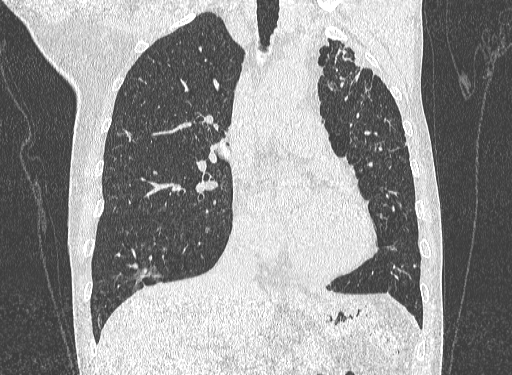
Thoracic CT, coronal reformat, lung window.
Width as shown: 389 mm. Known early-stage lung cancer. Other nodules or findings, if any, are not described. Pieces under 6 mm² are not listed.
Description: Nodule within the lower right lung, with aerated lung around it, about 2.2 x 1.4 cm in this plane.
IMPRESSION: In keeping with the known early-stage lung cancer.